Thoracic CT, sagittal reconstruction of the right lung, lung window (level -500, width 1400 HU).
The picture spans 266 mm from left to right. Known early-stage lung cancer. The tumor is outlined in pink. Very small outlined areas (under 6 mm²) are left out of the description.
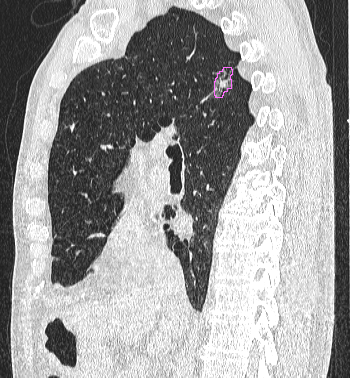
There is a nodule in the upper right lung, posteriorly, measuring about 24 x 13 mm on this plane. This is the known early-stage lung cancer.